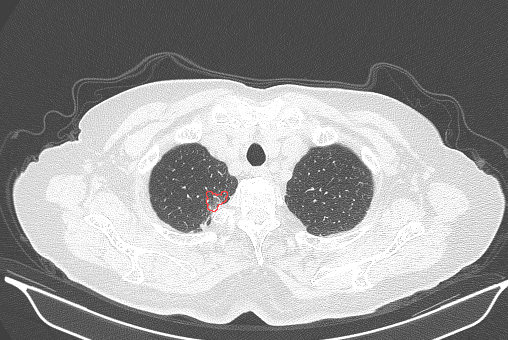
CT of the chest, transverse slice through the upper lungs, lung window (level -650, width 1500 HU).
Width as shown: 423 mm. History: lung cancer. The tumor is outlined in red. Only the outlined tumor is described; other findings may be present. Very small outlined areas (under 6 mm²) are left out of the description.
Findings: There is a lesion in the upper right lung, measuring about 20 by 16 mm on this slice. The tumor is larger on the slices below.